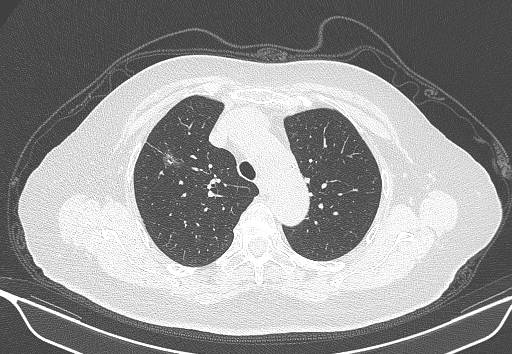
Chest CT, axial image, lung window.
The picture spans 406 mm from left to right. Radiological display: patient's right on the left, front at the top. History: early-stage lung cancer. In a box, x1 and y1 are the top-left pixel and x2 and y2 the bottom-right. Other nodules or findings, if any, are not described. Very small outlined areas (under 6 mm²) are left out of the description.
{"findings": "There is a nodule within the upper right lung, with aerated lung around it, measuring about 2.3 x 1.7 cm on this slice.", "position": "It lies within x1=162 y1=148 x2=189 y2=170.", "impression": "This is the known early-stage lung cancer."}